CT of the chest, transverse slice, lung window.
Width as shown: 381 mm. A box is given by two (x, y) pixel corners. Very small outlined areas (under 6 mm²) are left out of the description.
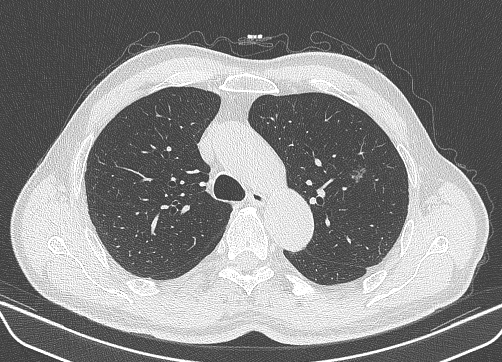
This slice shows a nodule within the upper left lung, with aerated lung around it, about 12 by 8 mm. This slice lies near the upper end of the tumor. It lies within (351, 167)-(365, 179).